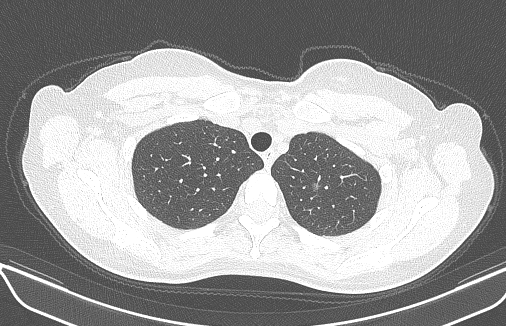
CT of the chest, series of 5 axial images, cranial to caudal, lung window (level -700, width 1500 HU).
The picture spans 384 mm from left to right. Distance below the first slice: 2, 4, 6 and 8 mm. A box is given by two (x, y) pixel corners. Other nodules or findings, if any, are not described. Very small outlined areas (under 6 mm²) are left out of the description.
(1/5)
This slice shows a nodule in the upper left lung, surrounded by aerated lung, about 8 x 8 mm. Position: (312, 182)-(320, 190).
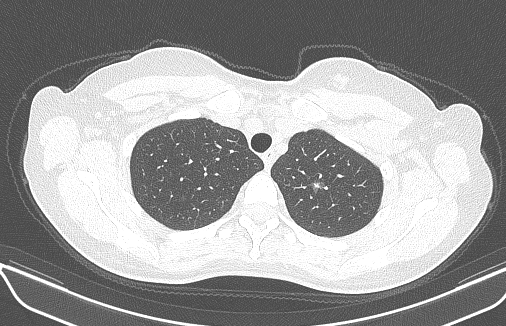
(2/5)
The nodule measures about 1.2 x 1.0 cm here. Position: (311, 180)-(325, 191).
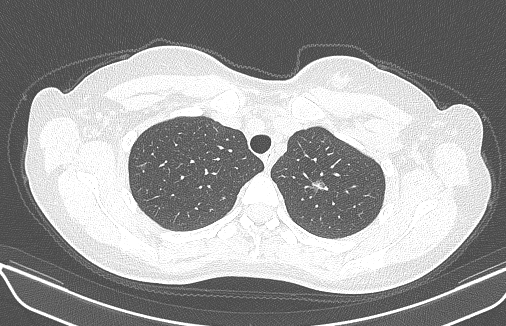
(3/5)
At this level it is about 12 x 11 mm. Position: (311, 179)-(326, 192).
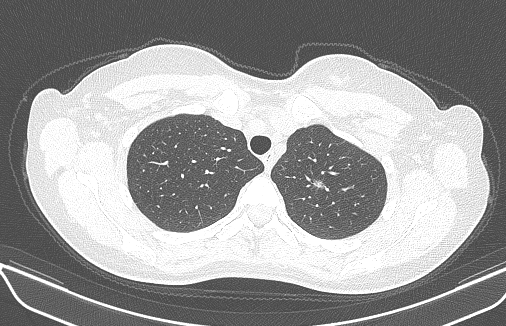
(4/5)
At this level it is about 11 x 9 mm. Its bounding box is (312, 180)-(325, 191).
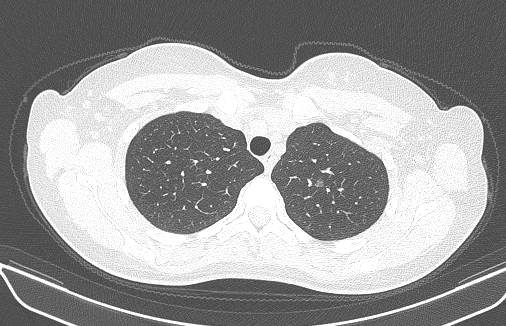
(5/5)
The nodule measures about 7 by 7 mm here. Its bounding box is (315, 180)-(323, 187).
Conclusion: Nodule measuring 12 x 11 mm on its widest slice and 11 mm from top to bottom, volume about 0.62 mL. Primary lung cancer should be considered.